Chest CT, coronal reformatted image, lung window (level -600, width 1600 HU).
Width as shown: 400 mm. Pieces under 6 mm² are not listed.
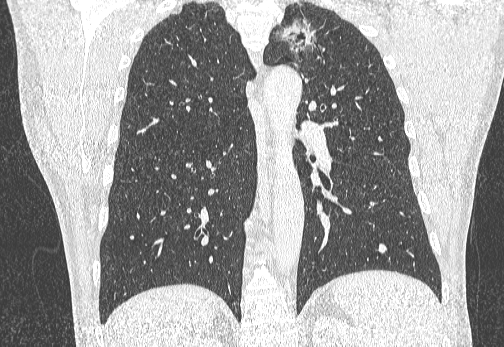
- Findings: There is a mass in the upper left lung, measuring about 4.0 x 3.7 cm on this plane.
- Impression: Suspicious for primary lung cancer.